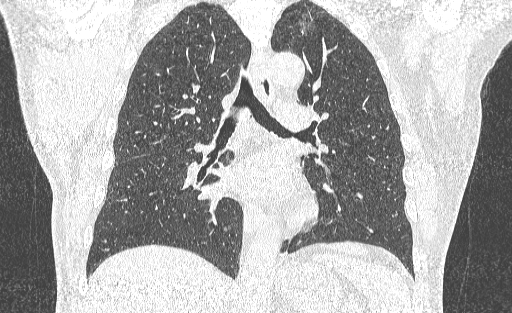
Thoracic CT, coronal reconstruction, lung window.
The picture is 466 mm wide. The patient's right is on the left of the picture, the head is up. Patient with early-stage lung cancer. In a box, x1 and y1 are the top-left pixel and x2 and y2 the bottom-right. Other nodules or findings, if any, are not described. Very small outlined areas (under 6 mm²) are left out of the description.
Two separate areas of tumor are outlined on this plane. The tumor lies in the upper left lung, surrounded by aerated lung. Part 1 measures about 2.6 x 1.8 cm. Part 2 measures about 4 by 3 mm. Part 1. Its bounding box is x1=297 y1=12 x2=315 y2=39. Part 2. Location on the image: x1=294 y1=26 x2=295 y2=29. In keeping with the known early-stage lung cancer.